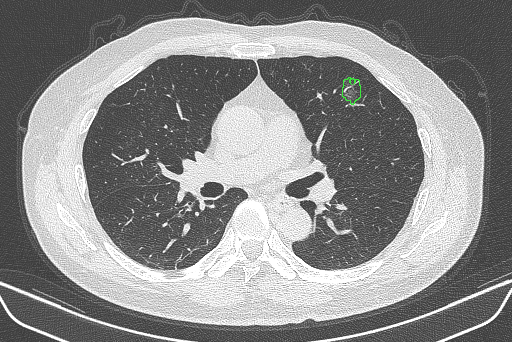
Thoracic CT, transverse slice, lung window.
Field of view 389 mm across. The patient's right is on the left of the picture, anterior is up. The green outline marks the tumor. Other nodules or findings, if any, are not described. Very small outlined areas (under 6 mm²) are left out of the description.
- Findings: A ground-glass nodule is seen within the mid left lung, with aerated lung around it, toward the front; it measures about 20 by 14 mm here.
- Impression: Concerning for primary lung cancer.